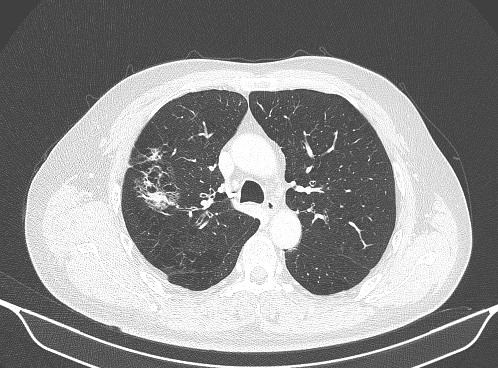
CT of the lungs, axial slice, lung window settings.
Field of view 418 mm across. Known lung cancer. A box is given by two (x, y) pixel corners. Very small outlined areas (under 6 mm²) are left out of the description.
{"findings": "This slice shows a mass in the right lung, surrounded by aerated lung, about 53 x 41 mm.", "position": "(132, 148)-(180, 209).", "impression": "This is the known lung cancer."}